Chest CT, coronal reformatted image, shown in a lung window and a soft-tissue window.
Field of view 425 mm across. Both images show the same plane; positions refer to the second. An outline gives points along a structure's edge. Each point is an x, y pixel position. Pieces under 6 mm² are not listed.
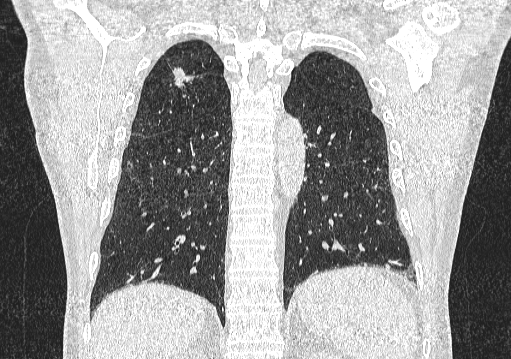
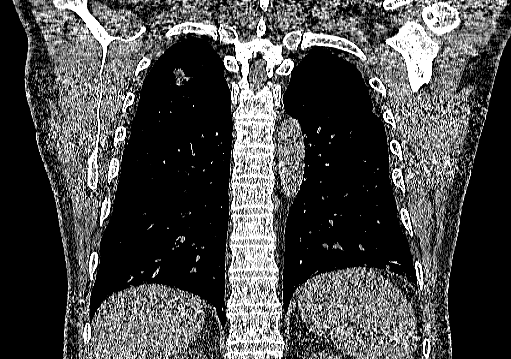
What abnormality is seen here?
There is a solid nodule within the upper right lung, with aerated lung around it, measuring about 2.2 x 2.0 cm on this plane. Concerning for primary lung cancer.
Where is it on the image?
Its edge follows 175,66 181,67 182,71 186,75 196,75 196,77 192,78 190,81 186,82 185,87 183,88 177,87 175,83 171,80 172,69.